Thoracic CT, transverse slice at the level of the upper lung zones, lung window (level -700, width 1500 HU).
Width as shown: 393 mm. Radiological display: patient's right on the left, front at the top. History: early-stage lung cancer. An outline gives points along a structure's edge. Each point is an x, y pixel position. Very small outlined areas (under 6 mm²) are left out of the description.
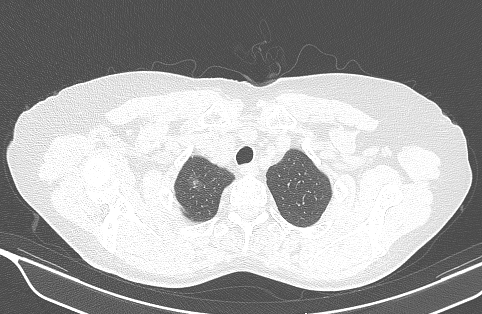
- Findings: A pure ground-glass nodule is seen in the upper right lung, surrounded by aerated lung; it measures about 1.7 x 1.2 cm here.
- Position: Its outline runs through 191,173 194,175 193,177 196,180 198,179 204,183 205,185 204,188 195,190 189,186 188,184 190,179 189,175.
- Impression: This is the known early-stage lung cancer.